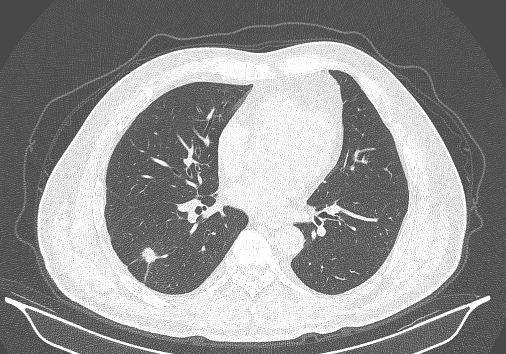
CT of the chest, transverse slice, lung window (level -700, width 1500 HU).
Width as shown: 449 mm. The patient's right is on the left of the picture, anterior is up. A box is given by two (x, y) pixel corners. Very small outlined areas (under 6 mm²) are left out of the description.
Findings: A solid nodule is seen within the mid right lung, with aerated lung around it, toward the back; it measures about 16 x 14 mm here. Its bounding box is (141, 247)-(155, 263).
Impression: Suspicious for primary lung cancer.